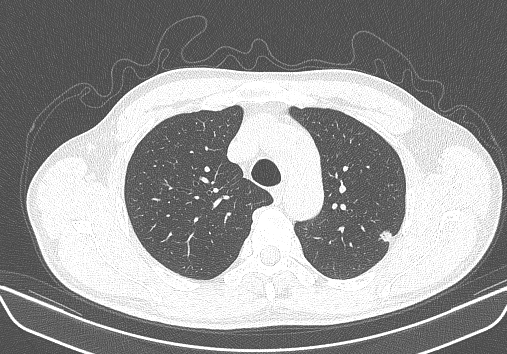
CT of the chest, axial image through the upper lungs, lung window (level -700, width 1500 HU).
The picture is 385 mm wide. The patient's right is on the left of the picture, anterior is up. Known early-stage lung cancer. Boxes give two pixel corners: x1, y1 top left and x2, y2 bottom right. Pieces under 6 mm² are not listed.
Findings: Solid nodule in the upper left lung, posteriorly, about 12 by 10 mm in this plane. Position: x1=378 y1=230 x2=392 y2=241.
Summary: This is the known early-stage lung cancer.